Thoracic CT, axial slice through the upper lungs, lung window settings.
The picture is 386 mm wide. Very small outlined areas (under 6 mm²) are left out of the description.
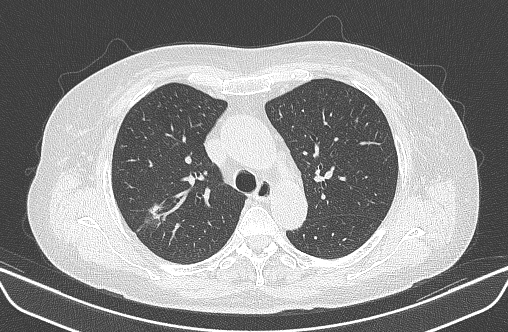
There is a nodule in the upper right lung, surrounded by aerated lung, toward the back, measuring about 2.0 x 1.8 cm on this slice. Concerning for primary lung cancer.